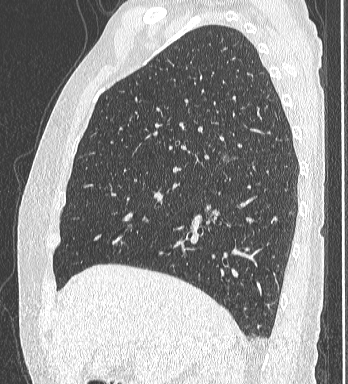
Chest CT, sagittal reconstruction of the right lung, lung window (level -600, width 1500 HU).
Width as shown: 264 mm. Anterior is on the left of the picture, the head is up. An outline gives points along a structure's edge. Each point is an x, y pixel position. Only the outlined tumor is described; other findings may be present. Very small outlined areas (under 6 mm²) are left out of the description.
A pure ground-glass nodule is seen in the mid right lung, surrounded by aerated lung; it measures about 14 x 12 mm here. Its outline runs through (226, 150) (229, 150) (233, 154) (237, 155) (237, 160) (235, 162) (224, 164) (221, 158) (221, 155) (224, 154). Suspicious for primary lung cancer.